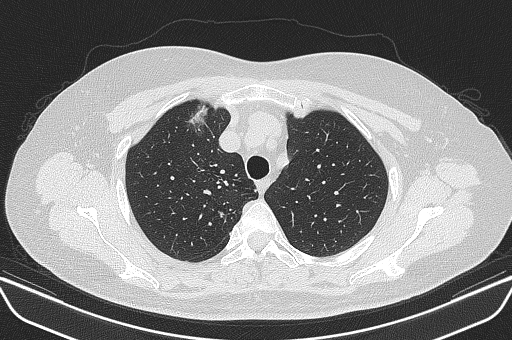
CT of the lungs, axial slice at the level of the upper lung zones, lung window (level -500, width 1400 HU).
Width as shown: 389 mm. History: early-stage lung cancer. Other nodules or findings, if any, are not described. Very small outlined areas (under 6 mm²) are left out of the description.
Nodule in the upper right lung, surrounded by aerated lung, toward the front, about 25 by 17 mm in this plane. In keeping with the known early-stage lung cancer.